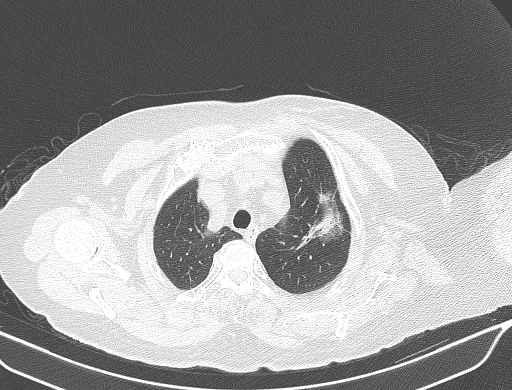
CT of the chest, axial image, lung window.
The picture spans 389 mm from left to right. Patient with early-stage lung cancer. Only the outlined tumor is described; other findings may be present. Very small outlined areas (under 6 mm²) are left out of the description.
There is a mass within the upper left lung, with aerated lung around it, measuring about 4.5 x 2.9 cm on this slice. This is the known early-stage lung cancer.